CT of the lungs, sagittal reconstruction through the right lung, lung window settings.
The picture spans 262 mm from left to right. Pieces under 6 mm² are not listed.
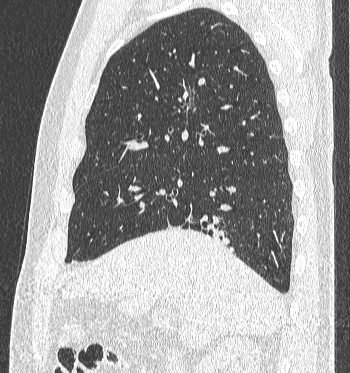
FINDINGS: A nodule is seen within the right lung, with aerated lung around it; it measures about 28 x 12 mm here.
Impression: Concerning for primary lung cancer.